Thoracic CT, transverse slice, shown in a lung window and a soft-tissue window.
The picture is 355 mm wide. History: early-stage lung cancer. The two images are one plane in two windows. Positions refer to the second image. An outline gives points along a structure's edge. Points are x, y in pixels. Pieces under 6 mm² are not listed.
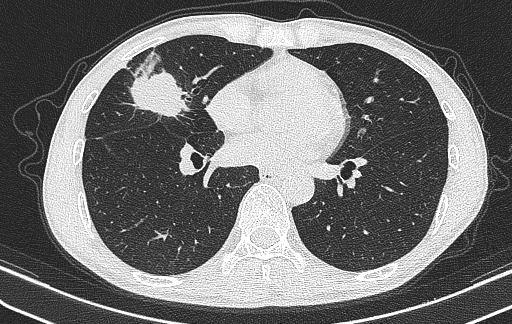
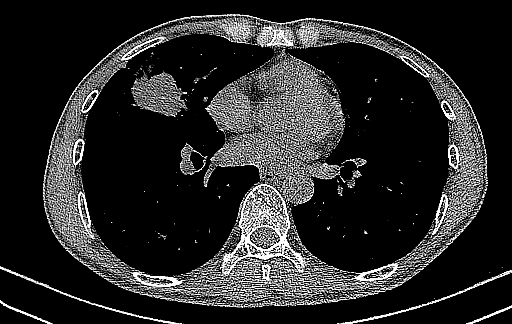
On this image: This slice shows a solid mass in the right lung, surrounded by aerated lung, toward the front, about 42 by 34 mm. It has a median CT number of about 20 HU. Its outline runs through (140, 69) (151, 69) (156, 75) (159, 72) (169, 72) (173, 75) (176, 79) (176, 82) (178, 83) (180, 93) (183, 97) (181, 110) (177, 115) (163, 115) (158, 112) (148, 112) (140, 108) (134, 102) (131, 96) (131, 87) (137, 76) (137, 72).
Summary: In keeping with the known early-stage lung cancer.